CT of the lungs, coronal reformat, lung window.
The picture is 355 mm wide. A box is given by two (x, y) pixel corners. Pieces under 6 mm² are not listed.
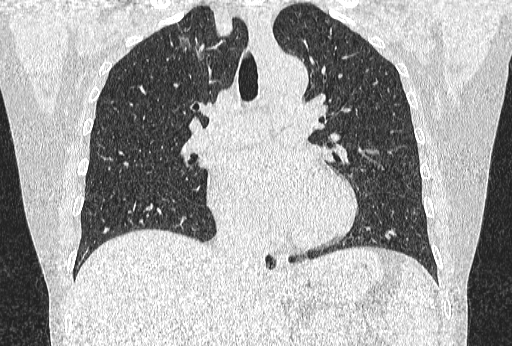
Description: Nodule within the upper right lung, with aerated lung around it, about 14 x 9 mm in this plane. This plane passes near the tumor's edge. Location on the image: (180, 36)-(191, 54).